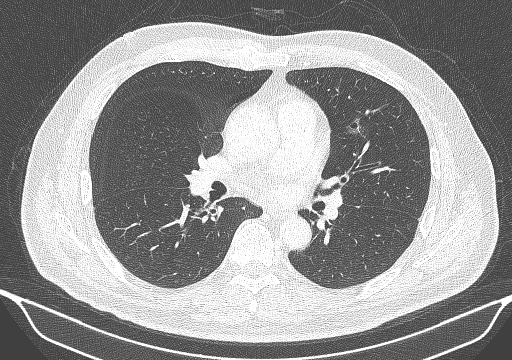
CT of the lungs, transverse slice at the level of the middle lung zones, lung window settings.
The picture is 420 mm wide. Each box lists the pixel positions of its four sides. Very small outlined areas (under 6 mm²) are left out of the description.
There is a nodule within the mid left lung, with aerated lung around it, toward the front, measuring about 15 by 14 mm on this slice. Position: left=348, top=117, right=364, bottom=134. Primary lung cancer should be considered.